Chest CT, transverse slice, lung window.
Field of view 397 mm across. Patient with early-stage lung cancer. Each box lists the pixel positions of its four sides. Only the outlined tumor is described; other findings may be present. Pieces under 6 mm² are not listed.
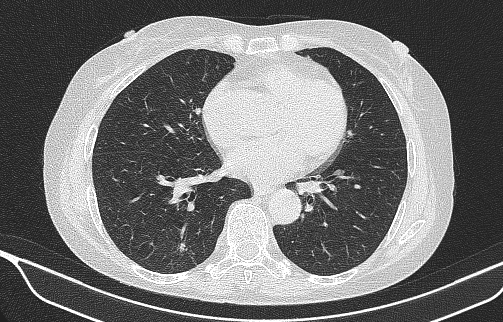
There is a nodule within the lower right lung, with aerated lung around it, posteriorly, measuring about 9 x 7 mm on this slice. This slice lies near the upper end of the tumor. Location on the image: left=176, top=243, right=184, bottom=252.